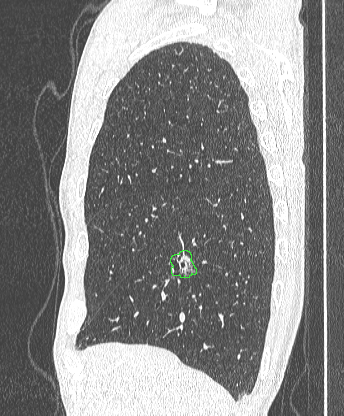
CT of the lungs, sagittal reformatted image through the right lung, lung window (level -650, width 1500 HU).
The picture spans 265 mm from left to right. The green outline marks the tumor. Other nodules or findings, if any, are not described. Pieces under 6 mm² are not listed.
There is a lesion within the lower right lung, with aerated lung around it, measuring about 22 by 21 mm on this plane. Concerning for primary lung cancer.